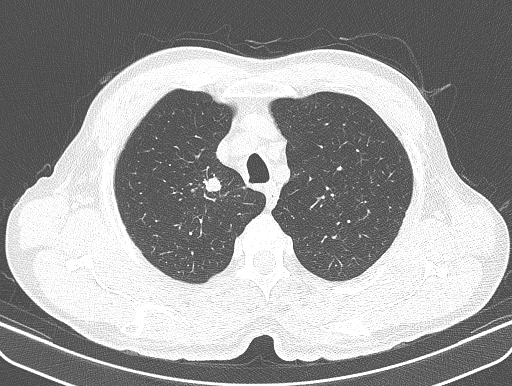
CT of the lungs, series of 5 axial images, cranial to caudal, lung window settings.
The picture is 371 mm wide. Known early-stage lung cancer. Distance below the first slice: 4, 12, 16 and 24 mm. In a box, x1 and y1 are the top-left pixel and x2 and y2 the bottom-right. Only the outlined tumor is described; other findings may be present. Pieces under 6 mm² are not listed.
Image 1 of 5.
Nodule in the upper right lung, about 14 by 12 mm in this plane. This slice lies near the upper end of the tumor. Its bounding box is x1=204 y1=178 x2=221 y2=194.
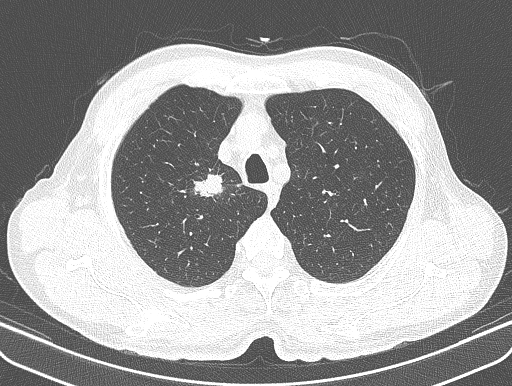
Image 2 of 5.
The solid nodule measures about 2.5 x 2.0 cm here.
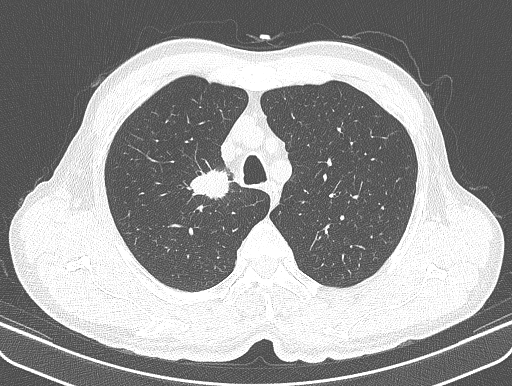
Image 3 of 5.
At this level it is about 29 x 23 mm.
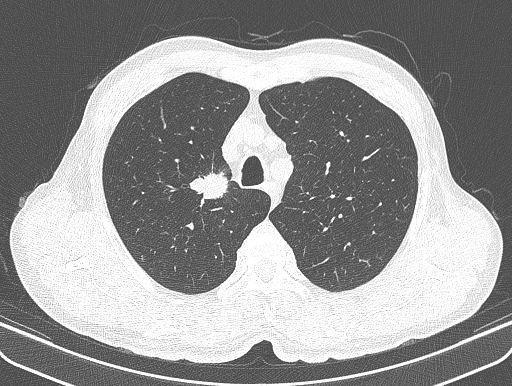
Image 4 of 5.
It measures about 2.8 x 2.0 cm on this slice.
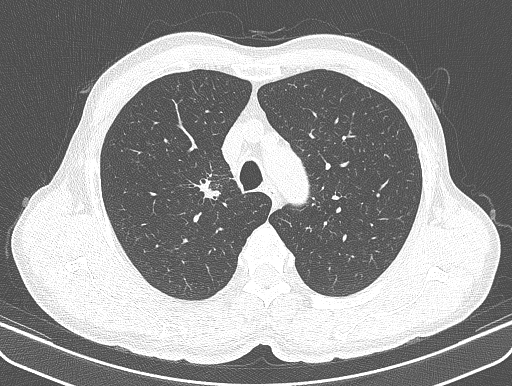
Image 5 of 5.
There is a nodule within the upper right lung, with aerated lung around it, measuring about 16 x 12 mm on this slice. The tumor is larger on the slices above.
Impression: Solid nodule measuring 29 x 23 mm on its widest slice and 31 mm from top to bottom, volume about 8.2 mL. In keeping with the known early-stage lung cancer.